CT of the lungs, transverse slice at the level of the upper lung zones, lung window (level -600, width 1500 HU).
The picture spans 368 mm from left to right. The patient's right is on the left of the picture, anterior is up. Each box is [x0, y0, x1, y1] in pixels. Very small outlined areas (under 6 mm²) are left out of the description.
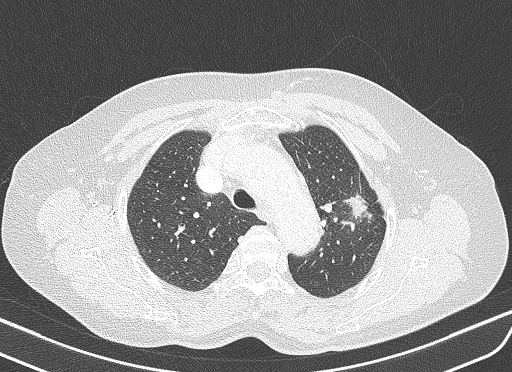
On this image: This slice shows a solid nodule within the upper left lung, with aerated lung around it, about 24 by 17 mm. Its bounding box is [344, 194, 371, 219].
IMPRESSION: Suspicious for primary lung cancer.